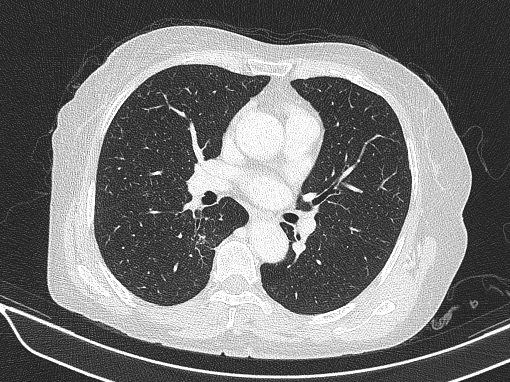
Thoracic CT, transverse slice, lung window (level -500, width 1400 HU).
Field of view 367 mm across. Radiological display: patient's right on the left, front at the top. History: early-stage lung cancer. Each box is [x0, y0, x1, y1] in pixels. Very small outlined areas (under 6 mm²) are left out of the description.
Nodule in the mid right lung, surrounded by aerated lung, posteriorly, about 10 by 8 mm in this plane. This slice lies near the upper end of the tumor. Location on the image: [194, 237, 204, 249].